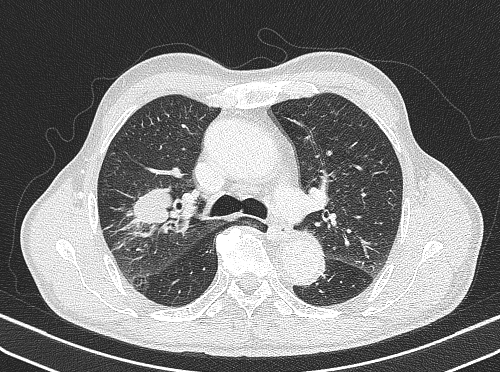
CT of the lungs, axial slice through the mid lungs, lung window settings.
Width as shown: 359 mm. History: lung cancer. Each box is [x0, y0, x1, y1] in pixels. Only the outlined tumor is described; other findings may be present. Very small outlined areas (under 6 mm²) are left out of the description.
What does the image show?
This slice shows a mass within the mid right lung, about 40 by 26 mm. In keeping with the known lung cancer.
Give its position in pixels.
Its bounding box is [127, 189, 172, 235].